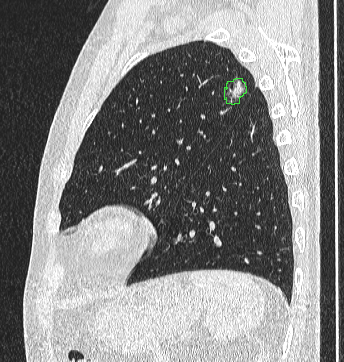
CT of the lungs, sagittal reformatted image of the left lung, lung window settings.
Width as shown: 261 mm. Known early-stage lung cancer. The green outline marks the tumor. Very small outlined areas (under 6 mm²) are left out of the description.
Description: A nodule is seen in the upper left lung, surrounded by aerated lung, posteriorly; it measures about 21 x 15 mm here.
Conclusion: In keeping with the known early-stage lung cancer.